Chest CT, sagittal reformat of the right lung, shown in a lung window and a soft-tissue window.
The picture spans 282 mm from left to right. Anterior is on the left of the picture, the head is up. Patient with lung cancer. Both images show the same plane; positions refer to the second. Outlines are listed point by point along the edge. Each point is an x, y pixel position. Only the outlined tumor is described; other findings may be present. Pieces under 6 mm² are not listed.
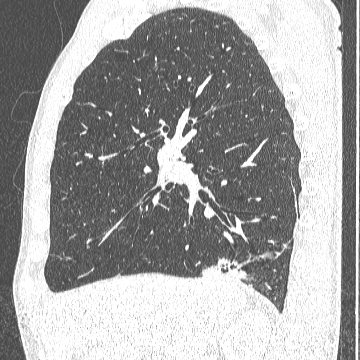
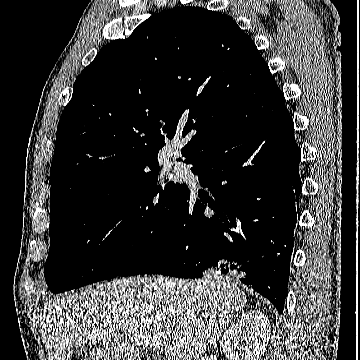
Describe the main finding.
This plane shows a mass within the lower right lung, posteriorly, about 36 x 22 mm. This is the known lung cancer.
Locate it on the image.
Its edge follows 221,257 231,257 234,260 238,260 239,262 242,263 243,266 247,267 247,272 244,275 244,279 240,281 238,280 220,280 219,279 216,281 212,281 207,279 203,275 204,269 214,260.